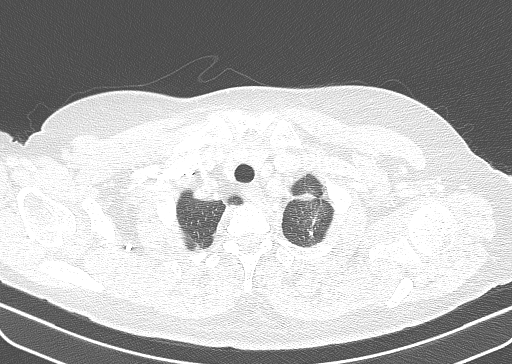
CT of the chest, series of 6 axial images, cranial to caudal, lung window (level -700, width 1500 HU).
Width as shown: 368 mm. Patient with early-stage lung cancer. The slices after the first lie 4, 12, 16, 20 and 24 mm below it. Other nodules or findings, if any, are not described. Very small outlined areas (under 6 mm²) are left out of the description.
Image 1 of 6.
There is a lesion within the upper left lung, measuring about 1.9 x 1.7 cm on this slice. This slice lies near the upper end of the tumor.
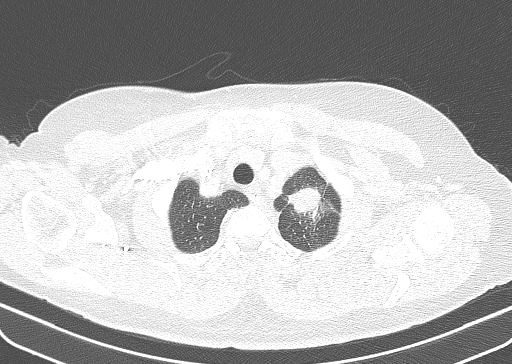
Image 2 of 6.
The solid mass measures about 35 x 23 mm here.
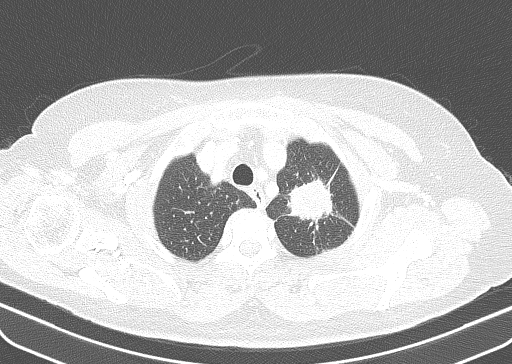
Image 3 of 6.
It measures about 35 by 31 mm on this slice.
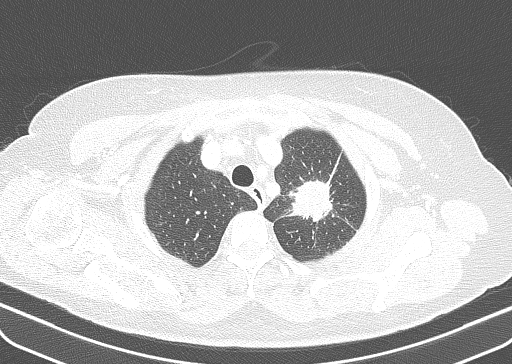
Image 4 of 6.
It measures about 35 by 30 mm on this slice.
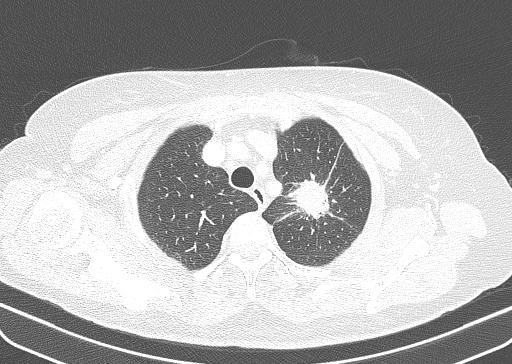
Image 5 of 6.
There is a solid mass within the upper left lung, measuring about 34 by 29 mm on this slice.
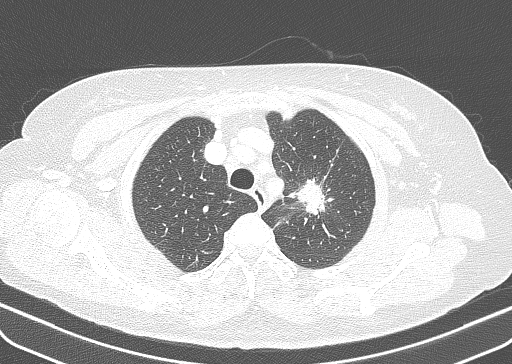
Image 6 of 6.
There is a solid lesion in the upper left lung, measuring about 2.9 x 2.2 cm on this slice.
Impression: The solid mass measures 3.5 x 3.1 cm at its widest and spans 34 mm craniocaudally. In keeping with the known early-stage lung cancer.